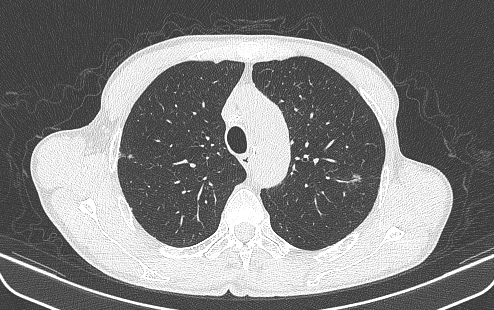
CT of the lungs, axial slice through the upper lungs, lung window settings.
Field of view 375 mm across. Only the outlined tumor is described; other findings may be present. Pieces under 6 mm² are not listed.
{"findings": "A lesion is seen within the upper left lung, with aerated lung around it; it measures about 2.2 x 1.1 cm here.", "impression": "Concerning for primary lung cancer."}